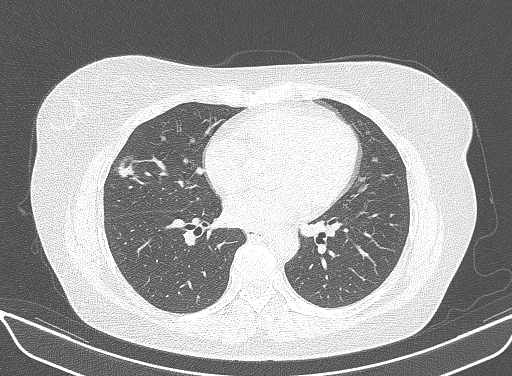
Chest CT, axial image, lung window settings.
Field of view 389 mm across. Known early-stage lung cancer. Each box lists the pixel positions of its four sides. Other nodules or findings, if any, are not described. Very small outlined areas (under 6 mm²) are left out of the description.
On this image: This slice shows a nodule within the mid right lung, with aerated lung around it, about 19 x 17 mm. It lies within left=114, top=161, right=136, bottom=180.
Impression: This is the known early-stage lung cancer.